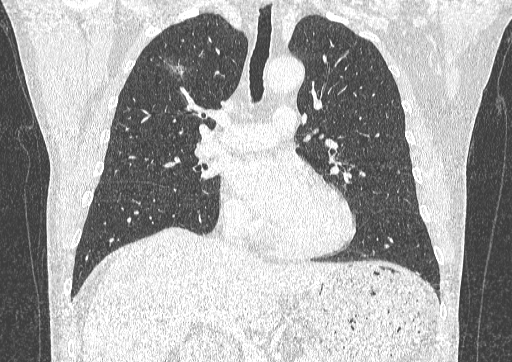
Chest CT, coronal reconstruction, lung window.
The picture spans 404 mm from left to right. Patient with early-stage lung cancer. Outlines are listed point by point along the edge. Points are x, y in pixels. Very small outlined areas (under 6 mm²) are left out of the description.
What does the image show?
There is a nodule in the upper right lung, surrounded by aerated lung, measuring about 26 by 16 mm on this plane. This is the known early-stage lung cancer.
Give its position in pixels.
Its outline runs through 166,56 174,56 176,61 181,61 183,65 186,65 189,68 190,70 189,74 183,75 182,79 180,80 172,78 170,72 166,70 166,67 164,66 161,61 162,58.